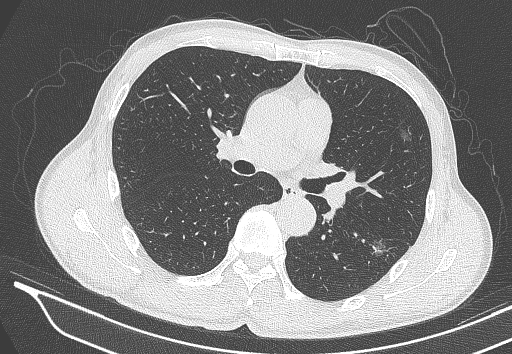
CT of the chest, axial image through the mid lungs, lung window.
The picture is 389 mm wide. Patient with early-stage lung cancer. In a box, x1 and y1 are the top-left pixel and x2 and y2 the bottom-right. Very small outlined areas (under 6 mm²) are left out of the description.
- Findings: This slice shows a nodule within the mid left lung, with aerated lung around it, about 14 by 11 mm. The tumor is larger on the slices above.
- Position: x1=400 y1=127 x2=412 y2=143.